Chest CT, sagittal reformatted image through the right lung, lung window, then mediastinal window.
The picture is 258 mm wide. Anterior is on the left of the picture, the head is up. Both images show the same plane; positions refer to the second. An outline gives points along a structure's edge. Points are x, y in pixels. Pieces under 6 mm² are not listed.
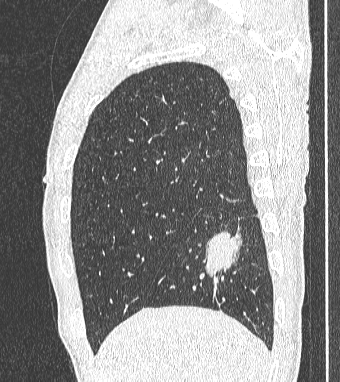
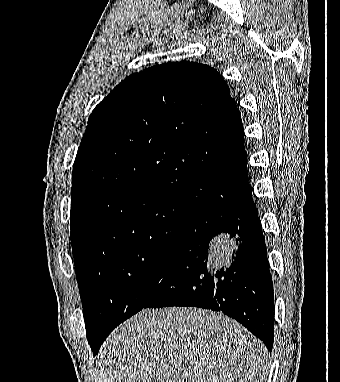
There is a solid mass within the lower right lung, with aerated lung around it, toward the back, measuring about 43 by 27 mm on this plane. It has a median CT number of about 25 HU. Its outline runs through 235,225 239,228 240,246 235,260 229,265 230,269 227,271 221,269 217,274 208,273 205,270 206,257 204,249 206,242 214,238 215,233 219,230 222,232 225,229 227,233. Primary lung cancer should be considered.